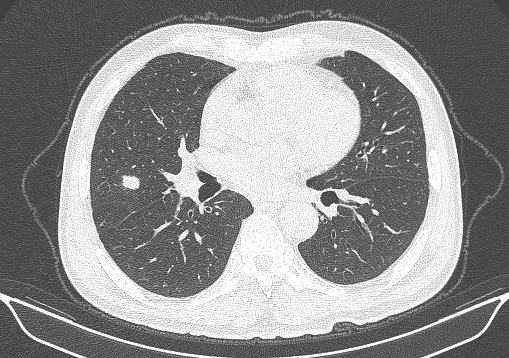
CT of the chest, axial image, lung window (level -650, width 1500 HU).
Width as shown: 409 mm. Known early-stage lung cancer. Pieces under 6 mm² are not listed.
There is a solid nodule within the right lung, with aerated lung around it, measuring about 15 x 13 mm on this slice. This is the known early-stage lung cancer.